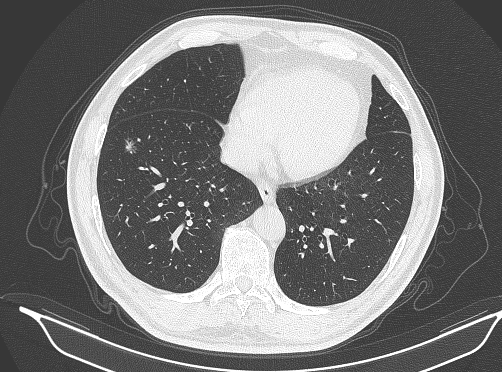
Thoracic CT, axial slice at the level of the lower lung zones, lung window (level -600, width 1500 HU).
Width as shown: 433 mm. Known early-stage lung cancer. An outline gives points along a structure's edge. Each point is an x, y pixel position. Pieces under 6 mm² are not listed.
FINDINGS: A nodule is seen in the lower right lung, surrounded by aerated lung; it measures about 1.4 x 1.1 cm here. Its edge follows 130,138 132,138 135,142 135,149 133,152 127,151 124,146 125,145 124,141 126,139.
Summary: In keeping with the known early-stage lung cancer.